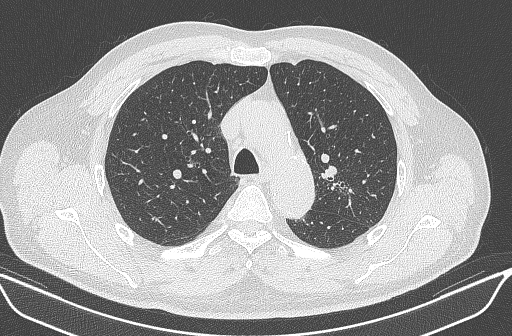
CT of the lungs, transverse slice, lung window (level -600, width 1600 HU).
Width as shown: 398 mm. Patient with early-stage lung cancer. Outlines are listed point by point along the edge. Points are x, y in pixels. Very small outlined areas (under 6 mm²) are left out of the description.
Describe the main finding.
This slice shows a lesion in the left lung, surrounded by aerated lung, about 22 x 11 mm. This slice lies near the lower end of the tumor.
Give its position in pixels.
Its edge follows 340,181 345,182 346,186 349,189 353,188 354,192 353,193 349,192 348,195 345,195 341,192 339,188 332,191 329,191 327,189 329,185 338,183.